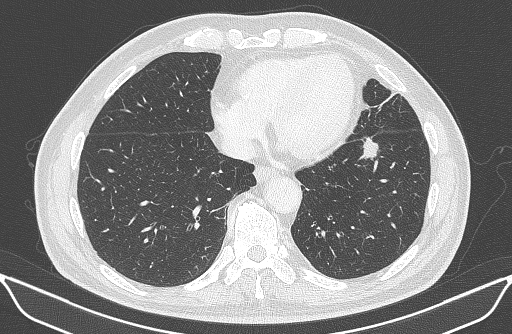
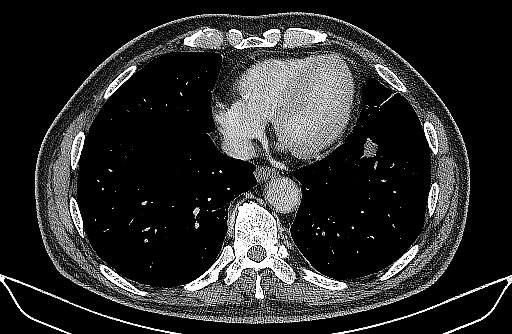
Thoracic CT, axial slice, lung window, then mediastinal window.
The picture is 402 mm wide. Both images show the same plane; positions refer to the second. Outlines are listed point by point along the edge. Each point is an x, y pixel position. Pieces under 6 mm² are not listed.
FINDINGS: This slice shows a solid nodule within the lower left lung, with aerated lung around it, about 1.9 x 1.5 cm. It has a median density of about 15 HU. Its outline runs through 368,138 370,138 378,146 379,156 374,160 366,159 363,156 364,153 360,148 363,144 363,142.
Summary: Concerning for primary lung cancer.